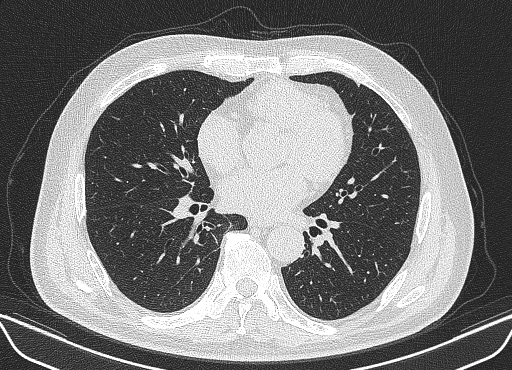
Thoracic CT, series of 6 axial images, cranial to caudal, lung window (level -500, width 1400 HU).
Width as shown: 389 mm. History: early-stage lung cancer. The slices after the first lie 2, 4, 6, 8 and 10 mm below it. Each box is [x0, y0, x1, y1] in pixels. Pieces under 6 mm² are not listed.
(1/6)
Nodule in the mid right lung, surrounded by aerated lung, about 11 by 8 mm in this plane. Position: [141, 202, 153, 211].
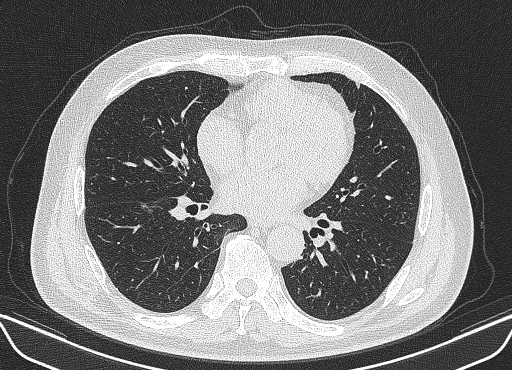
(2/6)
It measures about 12 x 11 mm on this slice. Location on the image: [141, 200, 155, 214].
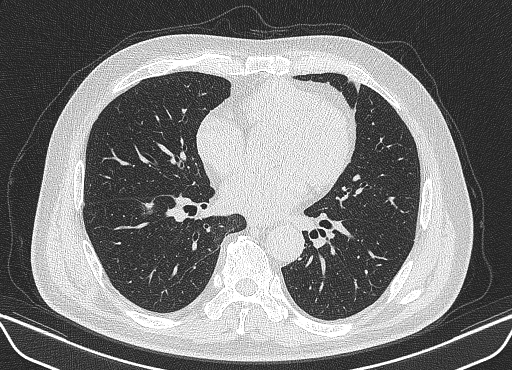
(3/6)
It measures about 1.4 x 1.4 cm on this slice. Location on the image: [140, 199, 156, 215].
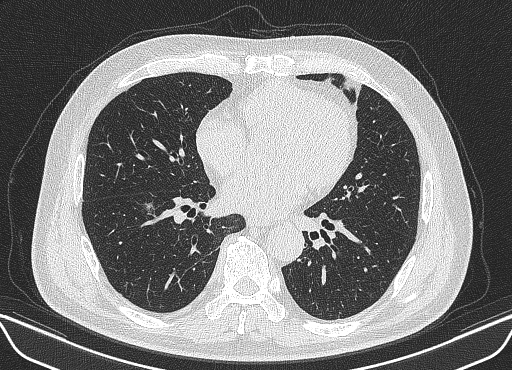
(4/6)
The nodule measures about 1.4 x 1.4 cm here. Location on the image: [141, 200, 156, 216].
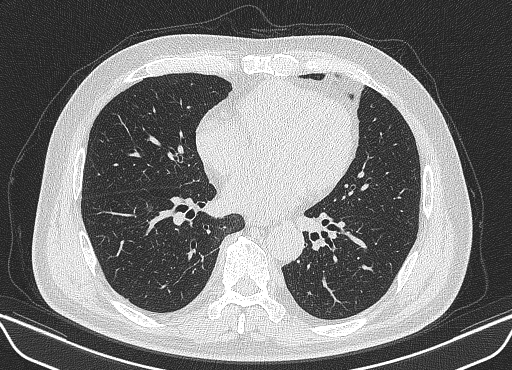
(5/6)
Nodule within the mid right lung, about 11 by 10 mm in this plane. Location on the image: [142, 204, 155, 217].
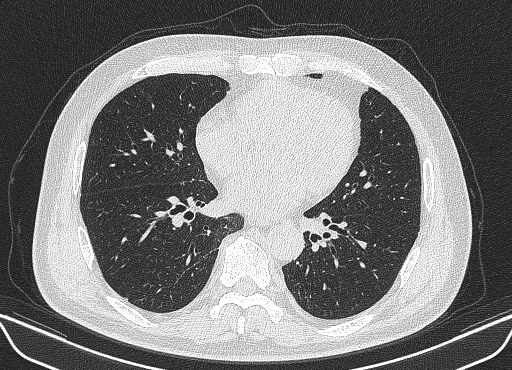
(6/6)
This slice shows a nodule within the mid right lung, with aerated lung around it, about 9 by 6 mm. This slice lies near the lower end of the tumor. It lies within [143, 207, 153, 215].
IMPRESSION: The nodule measures 14 by 14 mm at its widest and spans 13 mm craniocaudally. In keeping with the known early-stage lung cancer.